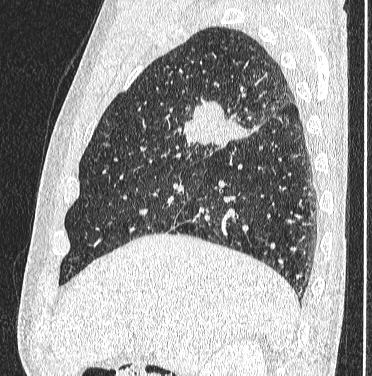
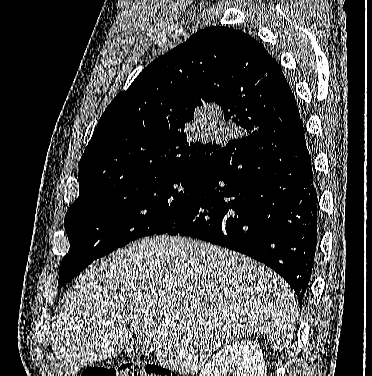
CT of the lungs, sagittal reformatted image of the right lung, shown in a lung window and a soft-tissue window.
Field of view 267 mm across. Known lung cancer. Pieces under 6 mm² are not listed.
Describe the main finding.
There is a solid mass within the mid right lung, with aerated lung around it, measuring about 48 x 37 mm on this plane. In keeping with the known lung cancer.
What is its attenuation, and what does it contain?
It has a median density of about 30 HU.